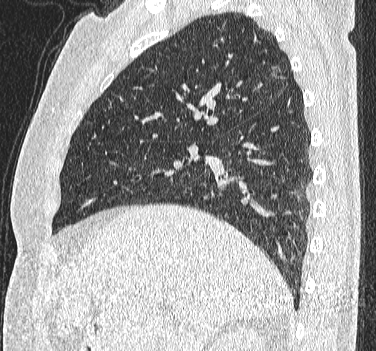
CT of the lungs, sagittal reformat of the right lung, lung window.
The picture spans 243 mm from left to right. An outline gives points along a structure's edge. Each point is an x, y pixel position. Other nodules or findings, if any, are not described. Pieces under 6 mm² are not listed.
- Findings: A nodule is seen in the upper right lung, surrounded by aerated lung, posteriorly; it measures about 11 by 9 mm here. Only the margin of the tumor lies in this plane.
- Position: Its edge follows (273, 68) (277, 68) (280, 74) (284, 74) (282, 81) (279, 78) (271, 78).